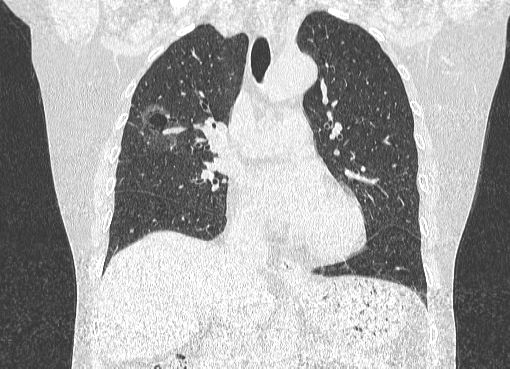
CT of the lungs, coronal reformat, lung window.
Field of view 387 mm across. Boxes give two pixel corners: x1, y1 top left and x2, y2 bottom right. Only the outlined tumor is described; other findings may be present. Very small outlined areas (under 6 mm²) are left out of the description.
On this image: Mass within the mid right lung, with aerated lung around it, about 4.6 x 3.5 cm in this plane. Position: x1=137 y1=97 x2=180 y2=153.
IMPRESSION: Suspicious for primary lung cancer.